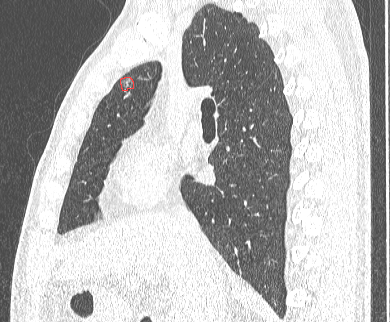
CT of the chest, sagittal reconstruction through the right lung, lung window settings.
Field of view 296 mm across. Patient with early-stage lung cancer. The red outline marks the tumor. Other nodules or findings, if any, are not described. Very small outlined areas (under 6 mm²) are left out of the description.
Description: This plane shows a nodule in the upper right lung, toward the front, about 11 by 10 mm.
Impression: This is the known early-stage lung cancer.